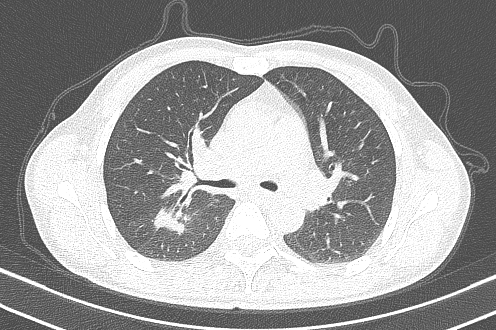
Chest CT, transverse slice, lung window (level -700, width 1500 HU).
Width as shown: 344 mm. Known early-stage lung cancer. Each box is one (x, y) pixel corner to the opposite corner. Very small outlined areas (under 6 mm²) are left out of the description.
- Findings: There is a solid lesion within the mid right lung, with aerated lung around it, posteriorly, measuring about 28 by 23 mm on this slice.
- Position: (154, 203) to (191, 234).
- Impression: In keeping with the known early-stage lung cancer.